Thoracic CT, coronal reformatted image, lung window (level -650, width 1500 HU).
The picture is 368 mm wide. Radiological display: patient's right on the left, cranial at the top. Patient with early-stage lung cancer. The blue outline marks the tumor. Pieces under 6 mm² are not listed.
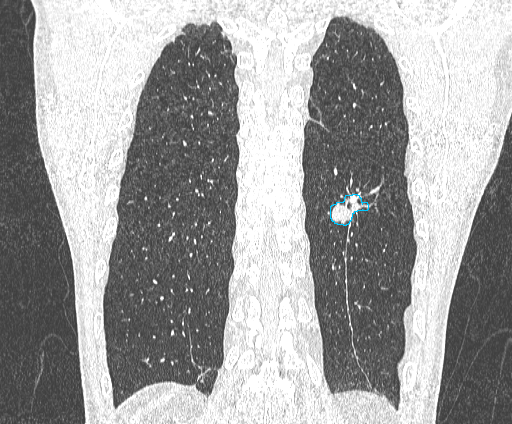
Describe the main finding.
This plane shows a solid nodule in the mid left lung, surrounded by aerated lung, about 28 by 20 mm. In keeping with the known early-stage lung cancer.